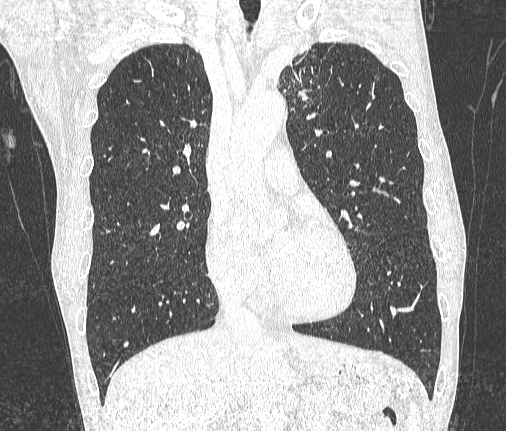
CT of the lungs, coronal reformat, lung window.
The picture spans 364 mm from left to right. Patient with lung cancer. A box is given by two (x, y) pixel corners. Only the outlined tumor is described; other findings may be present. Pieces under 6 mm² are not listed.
- Findings: Four separate areas of tumor are outlined on this plane. The tumor lies within the upper left lung, with aerated lung around it. Part 1 measures about 13 by 10 mm. Part 2 measures about 3 by 3 mm. Part 3 measures about 3 by 3 mm. Part 4 measures about 3 by 3 mm. Only the margin of the tumor lies in this plane.
- Position: Part 1. It lies within (301, 86)-(317, 95). Part 2. Its bounding box is (294, 67)-(296, 70). Part 3. Location on the image: (296, 75)-(298, 78). Part 4. Location on the image: (298, 63)-(300, 66).